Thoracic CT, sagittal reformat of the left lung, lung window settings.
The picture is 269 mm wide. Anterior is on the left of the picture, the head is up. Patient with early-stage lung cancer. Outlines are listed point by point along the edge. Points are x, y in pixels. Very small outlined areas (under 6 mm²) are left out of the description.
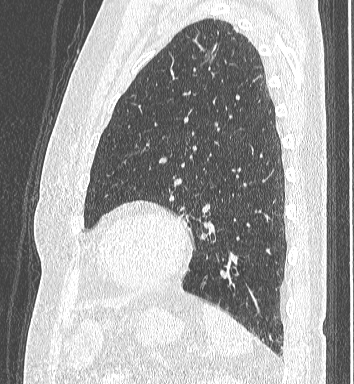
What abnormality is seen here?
This plane shows a nodule in the upper left lung, surrounded by aerated lung, about 17 by 11 mm. This is the known early-stage lung cancer.
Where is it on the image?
Its outline runs through (215, 44) (217, 44) (218, 47) (217, 56) (214, 58) (213, 63) (206, 63) (203, 57) (203, 53) (207, 51) (208, 49) (210, 49) (212, 46) (214, 47).